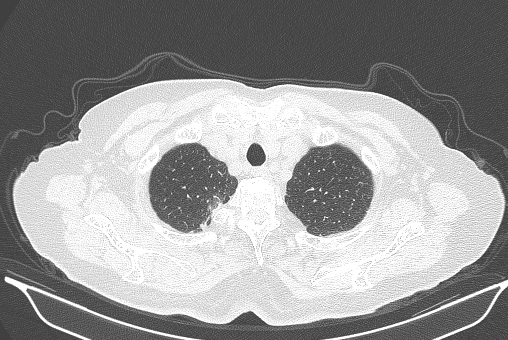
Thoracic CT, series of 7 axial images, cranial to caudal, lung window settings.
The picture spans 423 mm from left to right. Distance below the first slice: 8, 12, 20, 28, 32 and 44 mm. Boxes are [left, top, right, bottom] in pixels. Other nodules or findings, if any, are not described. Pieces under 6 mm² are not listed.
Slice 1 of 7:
Lesion within the upper right lung, about 2.0 x 1.6 cm in this plane. The tumor is larger on the slices below. Its bounding box is [207, 192, 226, 210].
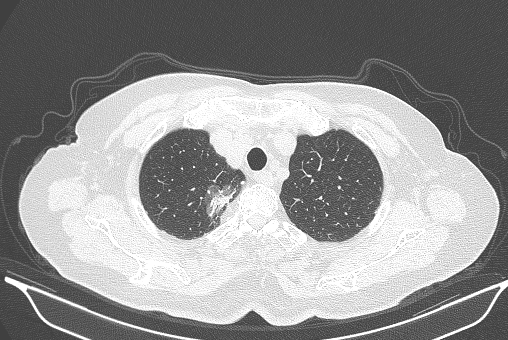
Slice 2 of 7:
At this level it is about 34 by 25 mm. It lies within [203, 183, 238, 217].
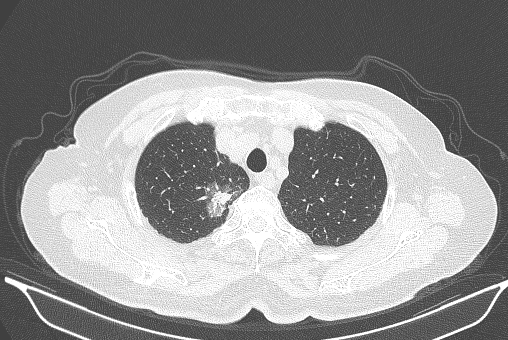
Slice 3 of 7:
It measures about 32 by 26 mm on this slice. Its bounding box is [203, 182, 237, 218].
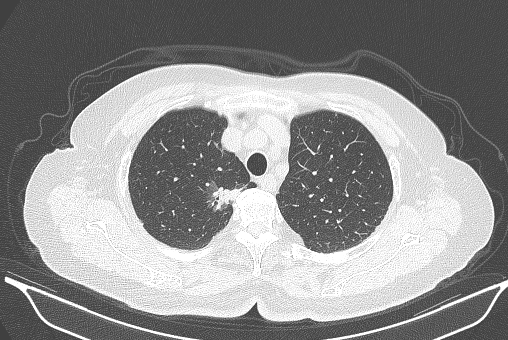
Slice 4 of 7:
At this level it is about 3.2 x 2.6 cm. Position: [207, 182, 240, 212].
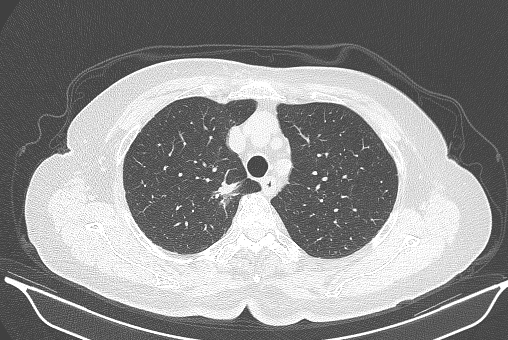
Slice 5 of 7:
This slice shows a lesion in the upper right lung, about 2.9 x 1.9 cm. Its bounding box is [211, 182, 241, 206].
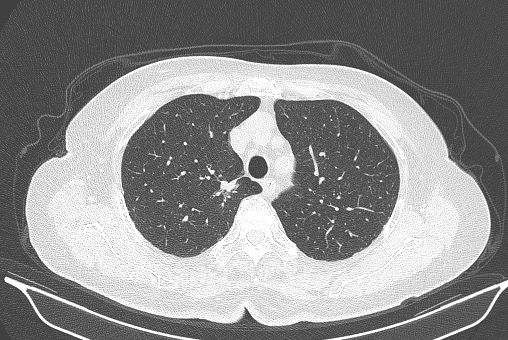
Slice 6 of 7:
The lesion measures about 25 x 16 mm here. Its bounding box is [213, 180, 238, 197].
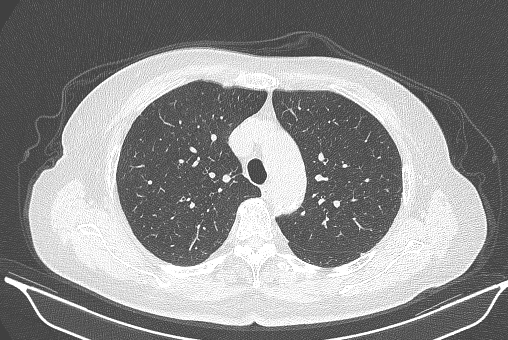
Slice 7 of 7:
The lesion measures about 7 x 7 mm here. The tumor is larger on the slices above. Location on the image: [223, 175, 229, 181].
Conclusion: Mass measuring 32 by 26 mm on its widest slice and 48 mm from top to bottom, volume about 14 mL. Primary lung cancer should be considered.